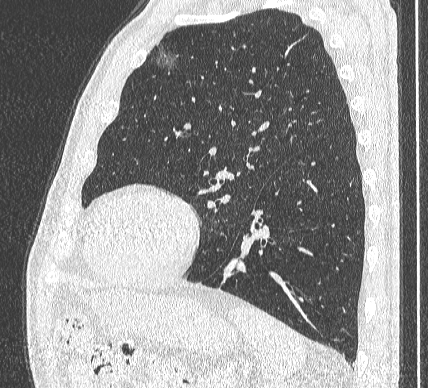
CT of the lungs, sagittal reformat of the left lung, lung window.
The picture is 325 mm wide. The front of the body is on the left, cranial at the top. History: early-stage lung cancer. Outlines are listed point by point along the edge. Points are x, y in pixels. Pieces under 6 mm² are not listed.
Description: A lesion is seen in the upper left lung, surrounded by aerated lung, toward the front; it measures about 2.2 x 1.7 cm here. Its outline runs through 162,46 166,47 166,50 168,53 174,53 175,57 177,58 175,69 173,69 170,73 168,71 167,66 164,69 162,65 159,66 158,63 155,61 155,54 159,50 159,47.
Impression: In keeping with the known early-stage lung cancer.